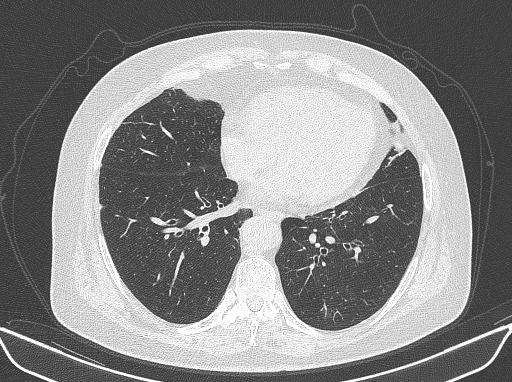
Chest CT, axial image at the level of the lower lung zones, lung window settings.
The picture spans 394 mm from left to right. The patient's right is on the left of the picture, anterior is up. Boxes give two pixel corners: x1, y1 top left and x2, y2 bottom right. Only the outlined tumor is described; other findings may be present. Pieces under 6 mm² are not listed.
Nodule within the lower left lung, with aerated lung around it, posteriorly, about 11 x 7 mm in this plane. This slice lies near the upper end of the tumor. It lies within x1=320 y1=308 x2=330 y2=319.